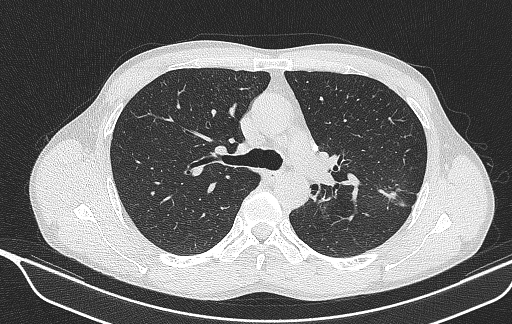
Chest CT, 6 axial slices from top to bottom, lung window.
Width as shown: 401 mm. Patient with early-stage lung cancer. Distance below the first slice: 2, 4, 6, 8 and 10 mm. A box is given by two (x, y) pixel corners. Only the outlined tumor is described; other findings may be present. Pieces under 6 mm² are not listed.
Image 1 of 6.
Nodule within the left lung, with aerated lung around it, about 20 by 15 mm in this plane.
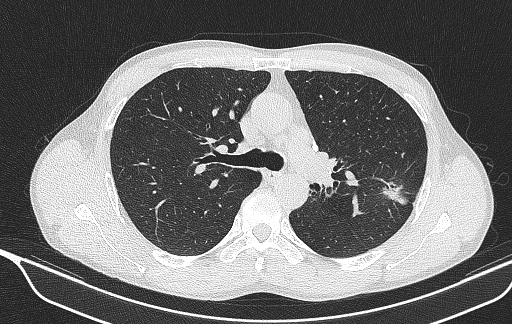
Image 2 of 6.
At this level it is about 2.4 x 1.7 cm.
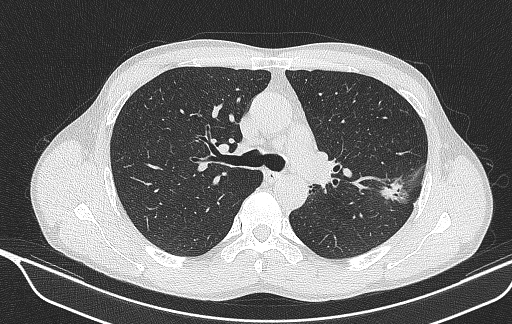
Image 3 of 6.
At this level it is about 2.3 x 2.1 cm.
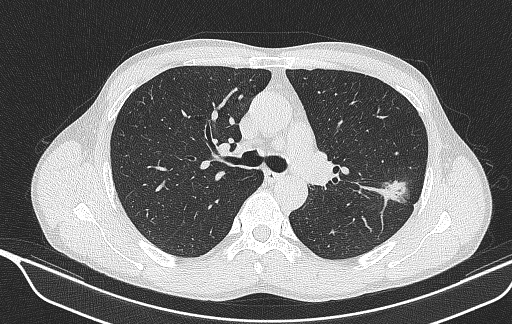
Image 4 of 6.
It measures about 2.4 x 2.0 cm on this slice.
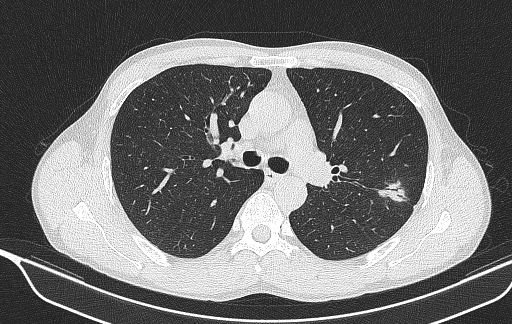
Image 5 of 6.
This slice shows a nodule in the mid left lung, surrounded by aerated lung, about 2.2 x 2.0 cm.
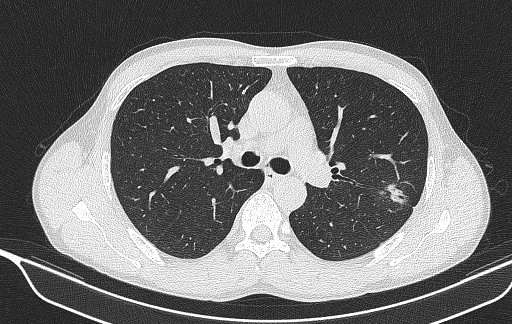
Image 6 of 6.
Two separate areas of tumor are outlined on this slice. The tumor lies within the mid left lung, with aerated lung around it. Part 1 measures about 18 by 12 mm. Part 2 measures about 4 by 4 mm. Part 1. Its bounding box is (386, 185)-(404, 202). Part 2. Location on the image: (399, 182)-(403, 184).
Conclusion: Nodule measuring 24 by 20 mm on its widest slice and 15 mm from top to bottom, volume about 2.9 mL. In keeping with the known early-stage lung cancer.